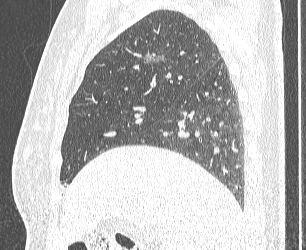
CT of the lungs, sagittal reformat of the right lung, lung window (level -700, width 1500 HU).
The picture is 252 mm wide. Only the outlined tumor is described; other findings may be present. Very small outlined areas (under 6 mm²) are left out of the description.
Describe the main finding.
This plane shows a nodule within the upper right lung, with aerated lung around it, about 23 x 14 mm. Primary lung cancer should be considered.